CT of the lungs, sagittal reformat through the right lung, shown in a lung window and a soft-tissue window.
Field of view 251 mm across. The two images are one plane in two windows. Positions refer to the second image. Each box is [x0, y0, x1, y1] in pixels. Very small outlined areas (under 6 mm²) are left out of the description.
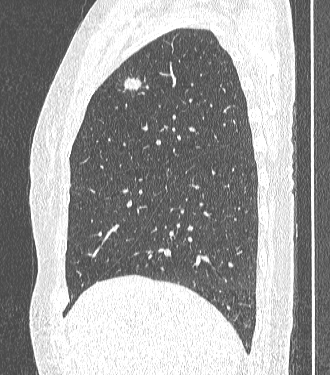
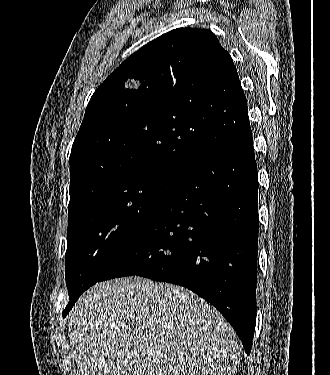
There is a solid nodule in the upper right lung, surrounded by aerated lung, anteriorly, measuring about 1.5 x 1.4 cm on this plane. Its bounding box is [124, 76, 140, 91]. Concerning for primary lung cancer.